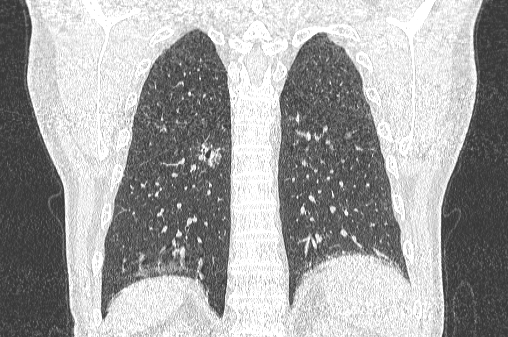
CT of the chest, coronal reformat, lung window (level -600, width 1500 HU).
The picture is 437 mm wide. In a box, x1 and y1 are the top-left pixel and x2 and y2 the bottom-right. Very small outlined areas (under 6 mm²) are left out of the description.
Findings: A nodule is seen in the mid right lung, surrounded by aerated lung; it measures about 24 by 21 mm here. Location on the image: x1=196 y1=144 x2=221 y2=168.
Conclusion: Concerning for primary lung cancer.